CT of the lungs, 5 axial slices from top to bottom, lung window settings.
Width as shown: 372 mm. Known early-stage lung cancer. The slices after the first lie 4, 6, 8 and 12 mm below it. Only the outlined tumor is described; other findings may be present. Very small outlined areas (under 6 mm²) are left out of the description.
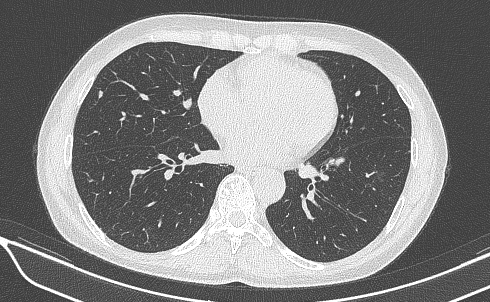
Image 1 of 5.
There is a nodule within the left lung, with aerated lung around it, measuring about 16 x 10 mm on this slice.
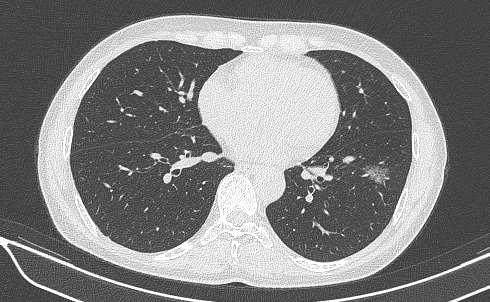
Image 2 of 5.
At this level it is about 2.0 x 1.6 cm.
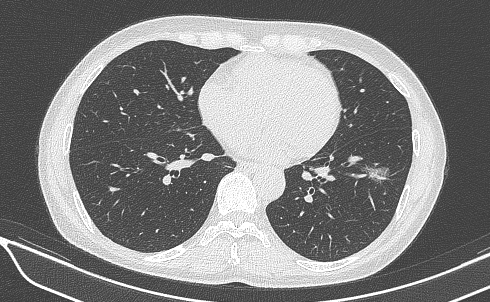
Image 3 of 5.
There is a nodule in the lower left lung, surrounded by aerated lung, measuring about 20 by 16 mm on this slice.
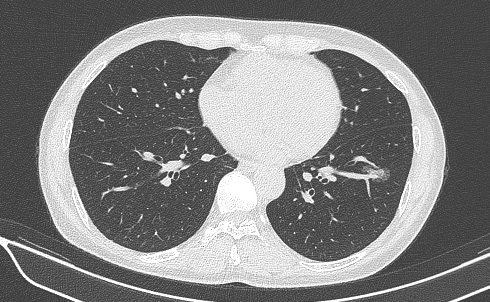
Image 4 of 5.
The nodule measures about 21 x 14 mm here.
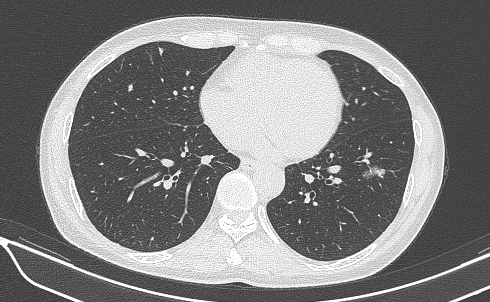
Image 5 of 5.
At this level it is about 1.6 x 1.0 cm.
Impression: The nodule measures 20 x 16 mm at its widest and spans 17 mm craniocaudally. In keeping with the known early-stage lung cancer.